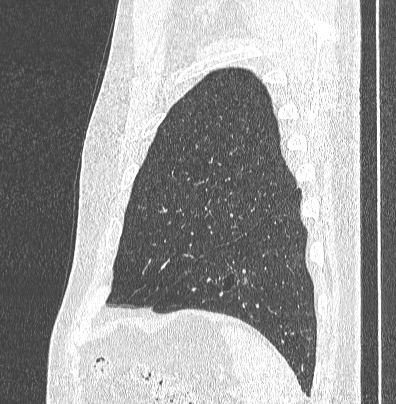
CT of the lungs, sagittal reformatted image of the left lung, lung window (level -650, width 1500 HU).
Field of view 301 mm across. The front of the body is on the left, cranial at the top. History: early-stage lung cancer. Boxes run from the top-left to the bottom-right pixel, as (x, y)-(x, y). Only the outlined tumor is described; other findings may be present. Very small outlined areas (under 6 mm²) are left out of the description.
Findings: This plane shows a lesion within the lower left lung, with aerated lung around it, about 25 x 18 mm. Only the margin of the tumor lies in this plane. Its bounding box is (219, 271)-(249, 293).